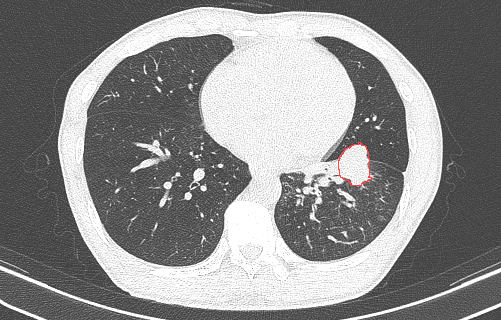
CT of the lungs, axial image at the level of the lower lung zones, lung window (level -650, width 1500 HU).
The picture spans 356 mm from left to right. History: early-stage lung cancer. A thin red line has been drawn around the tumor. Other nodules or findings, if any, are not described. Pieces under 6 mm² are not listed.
Description: There is a solid mass within the lower left lung, measuring about 30 x 25 mm on this slice.
IMPRESSION: In keeping with the known early-stage lung cancer.